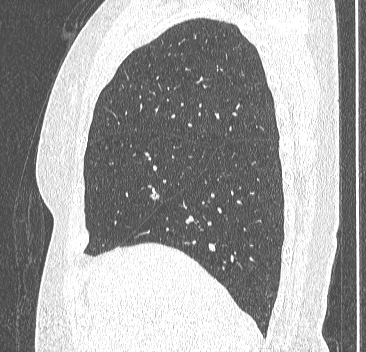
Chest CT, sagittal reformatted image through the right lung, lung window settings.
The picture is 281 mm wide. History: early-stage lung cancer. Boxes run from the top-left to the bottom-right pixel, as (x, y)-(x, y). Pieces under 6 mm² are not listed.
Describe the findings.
A nodule is seen in the right lung, surrounded by aerated lung; it measures about 10 by 9 mm here. This is the known early-stage lung cancer.
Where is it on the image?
Position: (150, 189)-(159, 200).